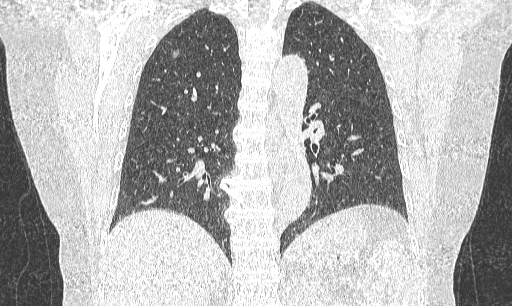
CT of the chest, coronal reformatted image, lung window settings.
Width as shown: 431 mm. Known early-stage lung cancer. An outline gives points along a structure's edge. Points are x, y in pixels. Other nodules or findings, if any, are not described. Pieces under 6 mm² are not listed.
Findings: Nodule in the upper right lung, surrounded by aerated lung, about 1.4 x 1.0 cm in this plane. Its outline runs through (174, 46) (176, 48) (178, 46) (181, 49) (180, 58) (177, 61) (174, 60) (171, 55) (171, 49).
Summary: This is the known early-stage lung cancer.